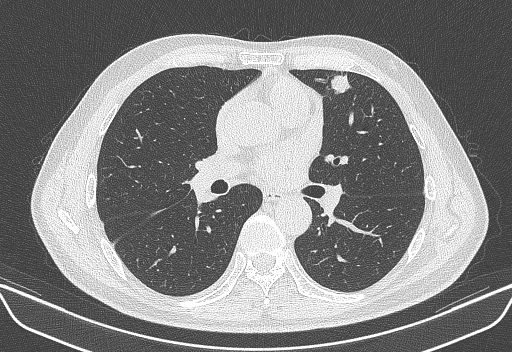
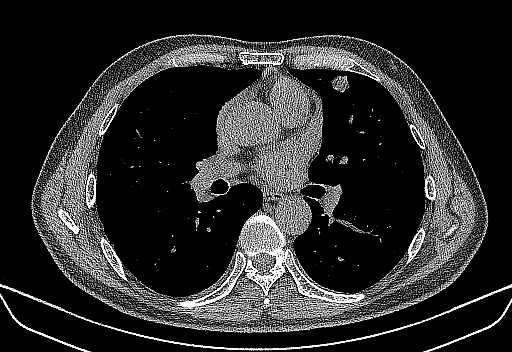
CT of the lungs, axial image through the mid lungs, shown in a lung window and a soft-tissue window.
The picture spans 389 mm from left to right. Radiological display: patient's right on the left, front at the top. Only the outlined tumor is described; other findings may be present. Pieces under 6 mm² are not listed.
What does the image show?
This slice shows a solid nodule in the mid left lung, surrounded by aerated lung, toward the front, about 22 by 15 mm. Primary lung cancer should be considered.